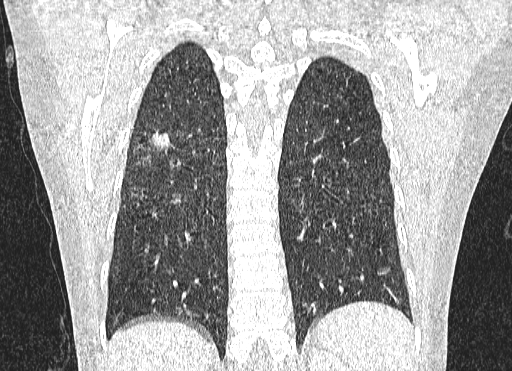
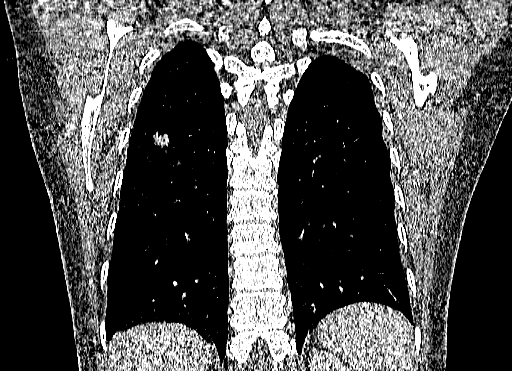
Thoracic CT, coronal reformatted image, shown in a lung window and a soft-tissue window.
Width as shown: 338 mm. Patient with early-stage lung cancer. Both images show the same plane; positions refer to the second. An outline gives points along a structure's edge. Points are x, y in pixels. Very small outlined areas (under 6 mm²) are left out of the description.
There is a nodule within the mid right lung, with aerated lung around it, measuring about 14 x 14 mm on this plane. Only the margin of the tumor lies in this plane. Its outline runs through 154,133 168,133 170,144 167,149 164,149 162,146 160,149 156,149 152,141.